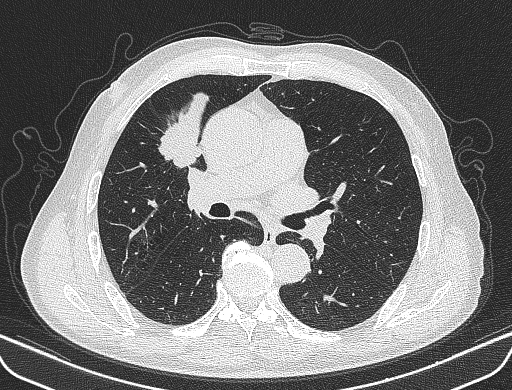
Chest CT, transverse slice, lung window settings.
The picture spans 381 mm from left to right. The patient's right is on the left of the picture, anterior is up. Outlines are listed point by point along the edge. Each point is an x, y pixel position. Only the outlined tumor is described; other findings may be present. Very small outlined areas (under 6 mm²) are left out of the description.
Findings: This slice shows a solid mass in the mid right lung, toward the front, about 4.1 x 3.1 cm. Outline: 183,113 195,117 198,121 199,134 196,140 199,155 196,160 188,165 178,167 172,160 169,160 160,152 160,140 165,129 175,125 179,116.
IMPRESSION: Primary lung cancer should be considered.